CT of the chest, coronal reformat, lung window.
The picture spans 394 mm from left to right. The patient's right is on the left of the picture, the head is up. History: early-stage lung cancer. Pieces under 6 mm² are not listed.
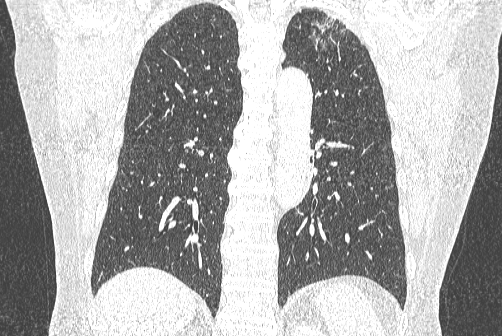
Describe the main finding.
Mass within the upper left lung, about 31 by 25 mm in this plane. In keeping with the known early-stage lung cancer.